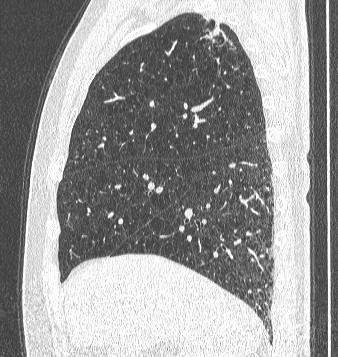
Chest CT, sagittal reconstruction through the right lung, lung window.
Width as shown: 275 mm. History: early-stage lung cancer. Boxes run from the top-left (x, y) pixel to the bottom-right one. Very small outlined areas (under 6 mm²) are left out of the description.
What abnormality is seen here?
The outlined tumor is cut in two separate parts on this plane. The tumor lies within the upper right lung, with aerated lung around it. Part 1 measures about 1.3 x 1.2 cm. Part 2 measures about 4 x 4 mm. Only the margin of the tumor lies in this plane.
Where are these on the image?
Part 1. Its bounding box is (205, 28) to (218, 42). Part 2. It lies within (216, 22) to (218, 25).